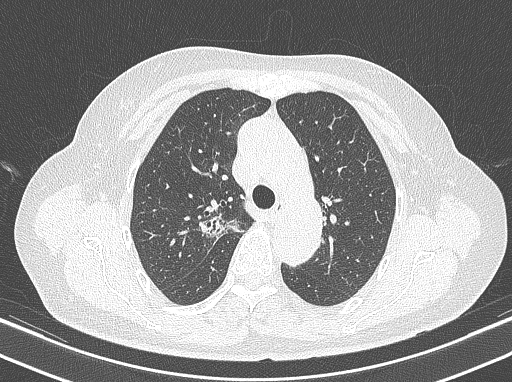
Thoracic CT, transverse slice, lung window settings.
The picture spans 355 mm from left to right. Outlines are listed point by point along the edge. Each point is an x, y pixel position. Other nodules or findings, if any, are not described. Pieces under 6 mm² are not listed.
Findings: Lesion within the right lung, about 28 by 21 mm in this plane. Outline: 210,210 216,212 219,216 227,218 229,221 233,221 237,227 236,230 232,233 224,232 218,238 215,237 208,240 203,239 198,229 198,226 200,223 204,221 206,213.
Impression: Suspicious for primary lung cancer.